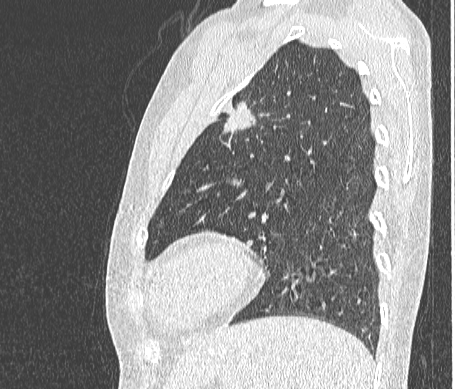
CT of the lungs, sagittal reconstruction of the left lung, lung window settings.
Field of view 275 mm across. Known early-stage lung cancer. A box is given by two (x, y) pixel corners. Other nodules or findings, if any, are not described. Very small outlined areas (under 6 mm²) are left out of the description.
A solid nodule is seen in the left lung; it measures about 2.4 x 2.0 cm here. Location on the image: (224, 99)-(254, 135). In keeping with the known early-stage lung cancer.